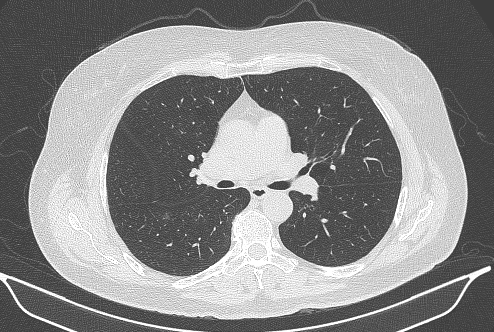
CT of the lungs, 5 axial slices from top to bottom, lung window settings.
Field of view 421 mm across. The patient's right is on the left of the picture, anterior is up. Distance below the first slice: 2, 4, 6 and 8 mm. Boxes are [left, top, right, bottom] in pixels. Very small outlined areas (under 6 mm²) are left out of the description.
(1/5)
There is a pure ground-glass nodule within the mid right lung, with aerated lung around it, toward the back, measuring about 9 x 8 mm on this slice. It lies within [162, 212, 170, 221].
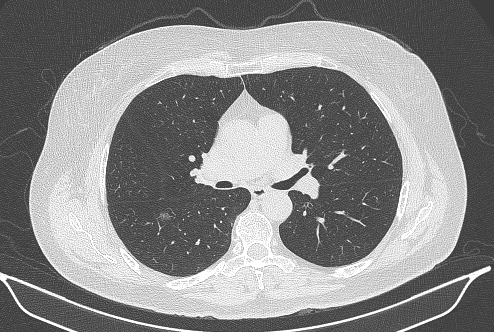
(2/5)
At this level it is about 10 by 9 mm. Location on the image: [160, 212, 170, 221].
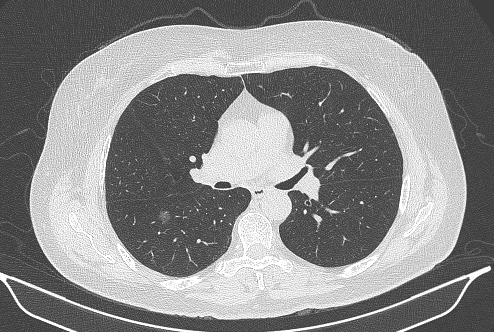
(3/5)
It measures about 1.2 x 1.0 cm on this slice. Location on the image: [159, 210, 169, 222].
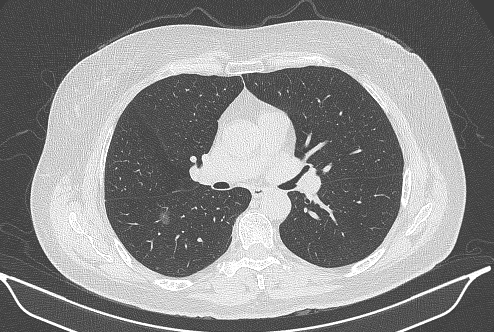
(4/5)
It measures about 12 x 9 mm on this slice. Position: [160, 211, 169, 223].
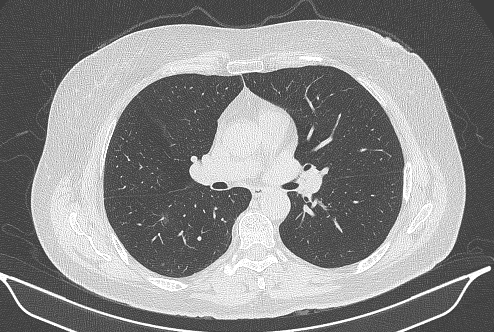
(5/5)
It measures about 9 by 9 mm on this slice. Position: [161, 213, 169, 221].
Summary: Pure ground-glass nodule measuring 1.2 x 1.0 cm on its widest slice and 12 mm from top to bottom, volume about 0.62 mL. Suspicious for primary lung cancer.